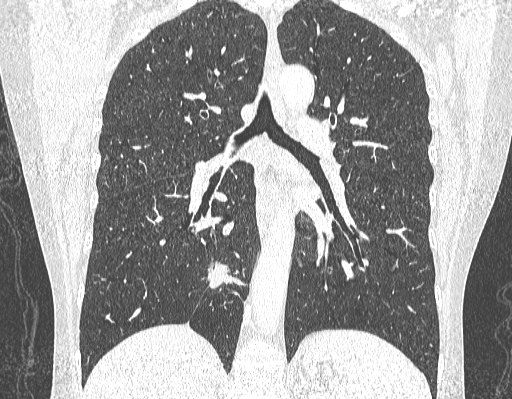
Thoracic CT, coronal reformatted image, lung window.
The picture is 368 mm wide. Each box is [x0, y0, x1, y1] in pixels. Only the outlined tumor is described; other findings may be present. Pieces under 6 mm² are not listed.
A solid lesion is seen within the lower right lung; it measures about 2.3 x 2.2 cm here. Position: [206, 262, 236, 290]. Concerning for primary lung cancer.